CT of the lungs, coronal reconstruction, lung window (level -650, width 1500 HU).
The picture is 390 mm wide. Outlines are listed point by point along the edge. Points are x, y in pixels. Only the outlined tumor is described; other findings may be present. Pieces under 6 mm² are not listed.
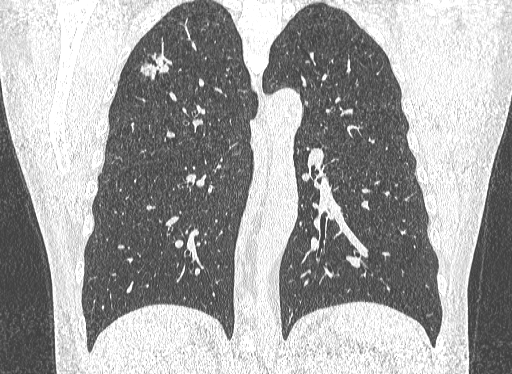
There is a nodule in the upper right lung, surrounded by aerated lung, measuring about 25 x 22 mm on this plane. Its outline runs through (153, 51) (155, 53) (157, 51) (159, 54) (163, 54) (165, 56) (165, 59) (166, 60) (170, 59) (172, 63) (167, 73) (163, 73) (160, 78) (151, 80) (144, 76) (141, 71) (141, 68) (147, 56) (150, 55). Suspicious for primary lung cancer.